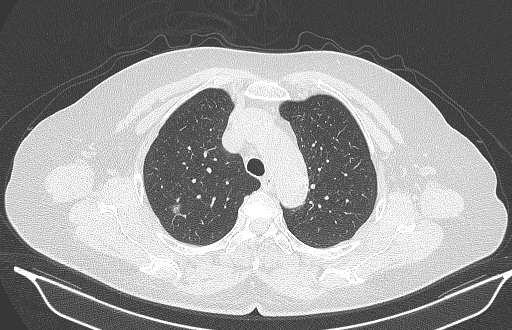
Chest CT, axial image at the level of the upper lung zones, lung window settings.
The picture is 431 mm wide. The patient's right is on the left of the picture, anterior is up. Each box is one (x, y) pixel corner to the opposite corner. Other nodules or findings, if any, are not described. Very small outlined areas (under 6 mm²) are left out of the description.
FINDINGS: A nodule is seen in the upper right lung, surrounded by aerated lung, posteriorly; it measures about 12 by 10 mm here. Its bounding box is (170, 203) to (181, 216).
IMPRESSION: Suspicious for primary lung cancer.